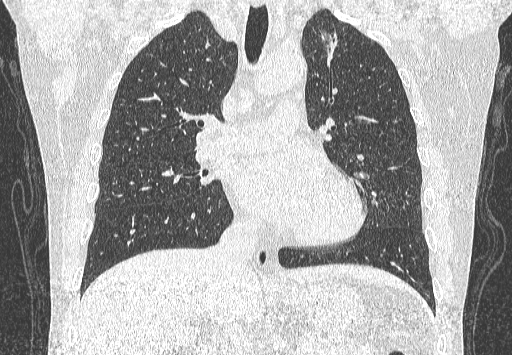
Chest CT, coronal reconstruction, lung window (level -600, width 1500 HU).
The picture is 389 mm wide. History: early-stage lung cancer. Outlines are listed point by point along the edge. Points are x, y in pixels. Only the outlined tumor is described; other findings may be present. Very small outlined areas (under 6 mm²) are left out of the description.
- Findings: A nodule is seen within the upper left lung, with aerated lung around it; it measures about 22 by 18 mm here.
- Position: 320,30 328,30 329,33 337,32 340,34 338,40 338,46 335,54 326,54 320,40.
- Impression: In keeping with the known early-stage lung cancer.